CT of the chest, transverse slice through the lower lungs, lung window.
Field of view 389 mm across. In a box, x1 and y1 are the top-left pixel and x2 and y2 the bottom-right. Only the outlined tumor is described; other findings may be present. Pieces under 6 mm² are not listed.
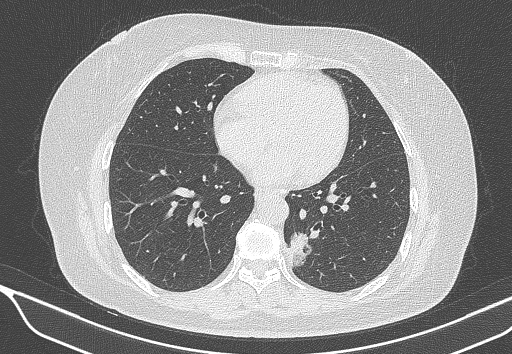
{"findings": "This slice shows a nodule within the lower left lung, posteriorly, about 2.9 x 2.1 cm.", "position": "x1=287 y1=232 x2=313 y2=267.", "impression": "Suspicious for primary lung cancer."}